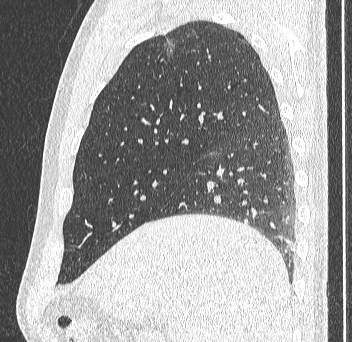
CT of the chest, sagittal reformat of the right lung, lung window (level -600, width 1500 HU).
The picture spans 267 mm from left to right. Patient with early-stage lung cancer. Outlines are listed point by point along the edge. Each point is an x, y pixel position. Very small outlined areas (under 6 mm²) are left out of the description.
On this image: Nodule within the upper right lung, with aerated lung around it, about 16 x 13 mm in this plane. Its edge follows 166,37 172,37 173,41 177,42 177,48 174,49 174,53 171,57 169,57 167,51 162,46 162,43 166,40.
Impression: This is the known early-stage lung cancer.